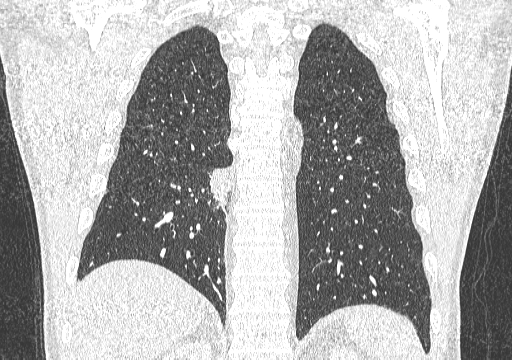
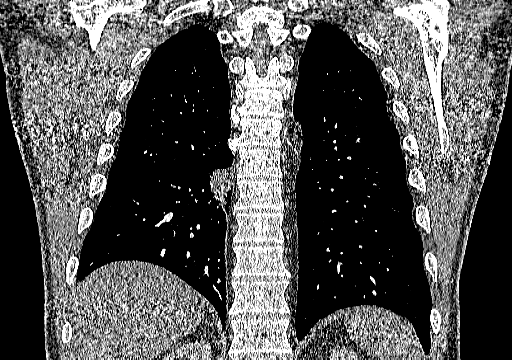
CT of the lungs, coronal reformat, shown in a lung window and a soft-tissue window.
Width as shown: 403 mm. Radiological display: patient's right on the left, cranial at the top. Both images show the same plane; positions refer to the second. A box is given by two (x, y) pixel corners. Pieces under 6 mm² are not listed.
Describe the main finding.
This plane shows a solid mass in the mid right lung, about 32 x 22 mm. Primary lung cancer should be considered.
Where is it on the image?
It lies within (207, 169)-(232, 209).